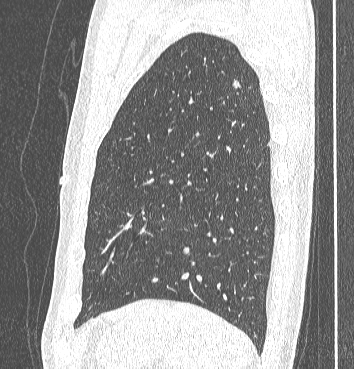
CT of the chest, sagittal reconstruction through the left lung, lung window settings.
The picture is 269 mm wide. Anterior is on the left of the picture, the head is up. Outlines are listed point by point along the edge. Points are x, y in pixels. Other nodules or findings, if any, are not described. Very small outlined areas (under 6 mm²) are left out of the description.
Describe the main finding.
Nodule in the upper left lung, surrounded by aerated lung, toward the back, about 8 by 7 mm in this plane. Primary lung cancer should be considered.
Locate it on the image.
Its outline runs through (234, 80) (239, 80) (240, 83) (239, 87) (232, 86) (232, 83).